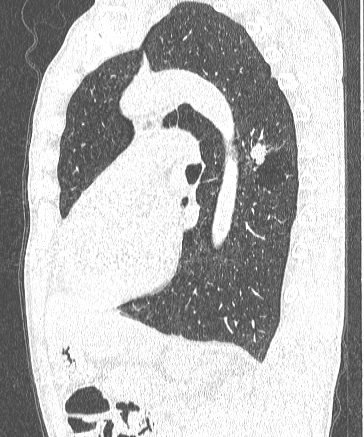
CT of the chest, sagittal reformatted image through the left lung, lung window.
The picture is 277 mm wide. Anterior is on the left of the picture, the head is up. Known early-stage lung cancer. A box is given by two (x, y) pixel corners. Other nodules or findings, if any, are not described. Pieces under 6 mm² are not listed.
FINDINGS: Nodule in the mid left lung, posteriorly, about 19 x 14 mm in this plane. Location on the image: (251, 143)-(268, 167).
Summary: In keeping with the known early-stage lung cancer.